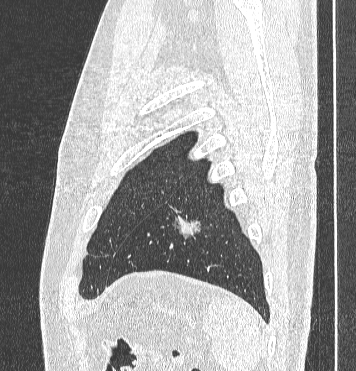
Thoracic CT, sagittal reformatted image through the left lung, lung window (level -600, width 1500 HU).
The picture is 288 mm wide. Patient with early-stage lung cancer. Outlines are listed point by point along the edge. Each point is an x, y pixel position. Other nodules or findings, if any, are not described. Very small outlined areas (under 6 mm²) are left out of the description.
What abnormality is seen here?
There is a nodule in the lower left lung, surrounded by aerated lung, measuring about 25 by 21 mm on this plane. In keeping with the known early-stage lung cancer.
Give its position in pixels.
Its outline runs through 175,216 182,216 183,218 193,218 200,220 199,224 200,232 194,234 189,240 182,238 179,231 174,227.